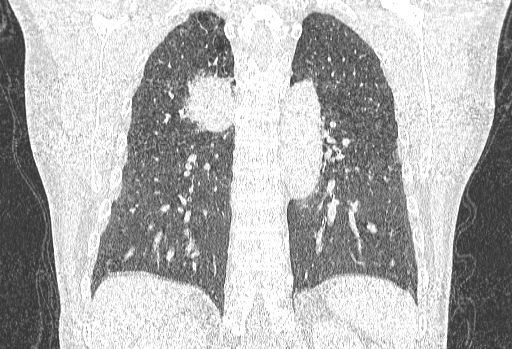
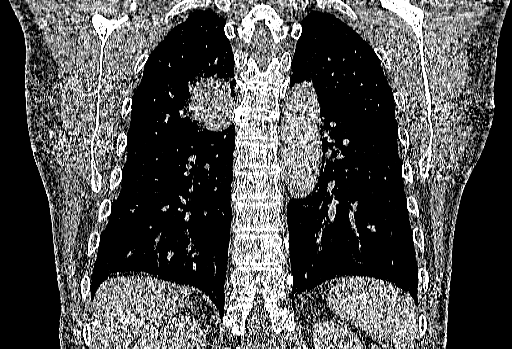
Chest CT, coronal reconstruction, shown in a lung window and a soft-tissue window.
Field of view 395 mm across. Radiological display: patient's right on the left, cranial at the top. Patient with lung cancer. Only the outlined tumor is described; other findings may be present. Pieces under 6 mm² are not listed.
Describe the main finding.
This plane shows a solid mass within the right lung, about 5.1 x 4.3 cm. This is the known lung cancer.
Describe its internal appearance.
It has a median density of about 50 HU.